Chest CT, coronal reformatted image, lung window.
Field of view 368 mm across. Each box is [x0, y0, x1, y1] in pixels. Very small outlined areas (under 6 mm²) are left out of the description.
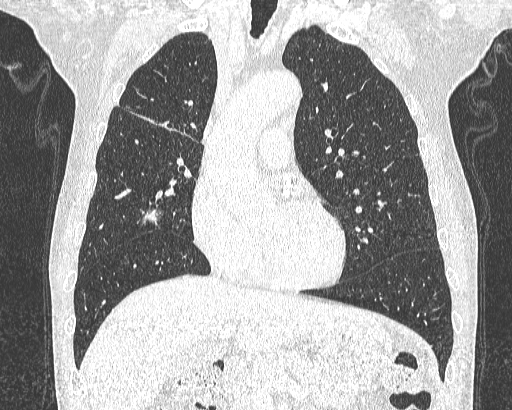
- Findings: There is a nodule in the right lung, surrounded by aerated lung, measuring about 18 by 16 mm on this plane.
- Position: It lies within [141, 207, 163, 226].
- Impression: Suspicious for primary lung cancer.